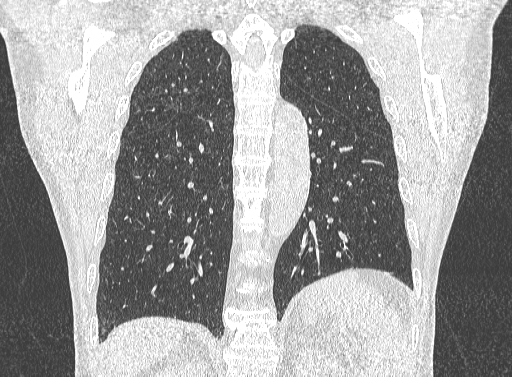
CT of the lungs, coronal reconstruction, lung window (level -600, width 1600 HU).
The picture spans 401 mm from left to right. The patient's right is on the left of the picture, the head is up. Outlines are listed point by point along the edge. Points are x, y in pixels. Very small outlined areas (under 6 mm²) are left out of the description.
FINDINGS: There is a nodule within the right lung, with aerated lung around it, measuring about 16 x 13 mm on this plane. Outline: 173,98 179,98 180,101 183,101 184,110 180,111 177,109 176,110 168,109 167,102 171,101.
Impression: Primary lung cancer should be considered.